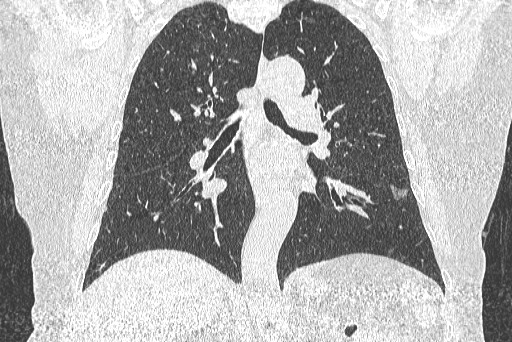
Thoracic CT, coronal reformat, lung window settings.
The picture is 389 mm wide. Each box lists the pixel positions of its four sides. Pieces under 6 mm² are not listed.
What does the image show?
A nodule is seen within the left lung, with aerated lung around it; it measures about 13 by 13 mm here. Suspicious for primary lung cancer.
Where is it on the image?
Its bounding box is left=391, top=184, right=406, bottom=199.